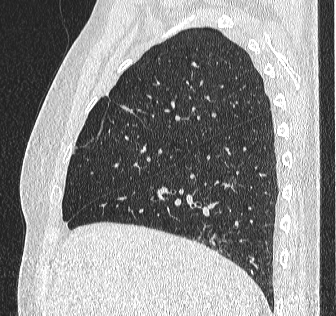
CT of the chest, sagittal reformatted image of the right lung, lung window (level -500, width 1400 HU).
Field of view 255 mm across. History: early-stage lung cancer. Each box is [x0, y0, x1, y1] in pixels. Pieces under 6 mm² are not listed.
FINDINGS: This plane shows a nodule within the lower right lung, with aerated lung around it, toward the back, about 12 by 8 mm. Location on the image: [228, 176, 238, 190].
Impression: This is the known early-stage lung cancer.